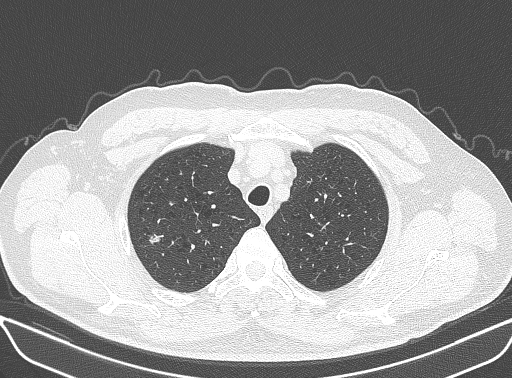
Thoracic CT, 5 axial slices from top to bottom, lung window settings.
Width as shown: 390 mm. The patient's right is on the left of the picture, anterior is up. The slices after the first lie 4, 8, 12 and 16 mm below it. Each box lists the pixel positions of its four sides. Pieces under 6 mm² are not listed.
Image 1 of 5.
A nodule is seen within the upper right lung, with aerated lung around it; it measures about 12 by 8 mm here. This slice lies near the upper end of the tumor. Location on the image: left=149, top=234, right=163, bottom=243.
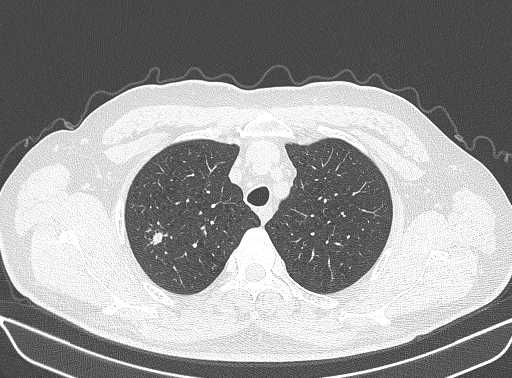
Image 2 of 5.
Two separate areas of tumor are outlined on this slice. The tumor lies in the upper right lung, surrounded by aerated lung. Part 1 measures about 17 by 16 mm. Part 2 measures about 4 by 3 mm. Part 1. It lies within left=146, top=226, right=165, bottom=247. Part 2. Its bounding box is left=167, top=234, right=170, bottom=236.
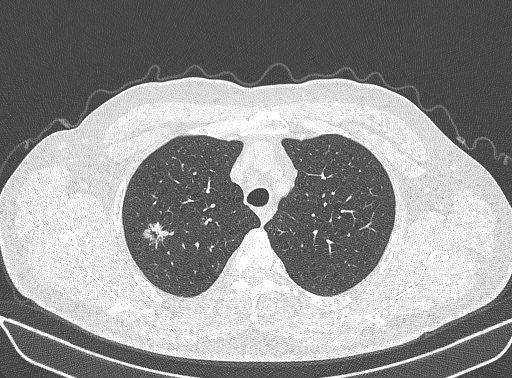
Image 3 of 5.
Nodule in the upper right lung, surrounded by aerated lung, about 2.3 x 1.8 cm in this plane. Location on the image: left=142, top=222, right=171, bottom=245.
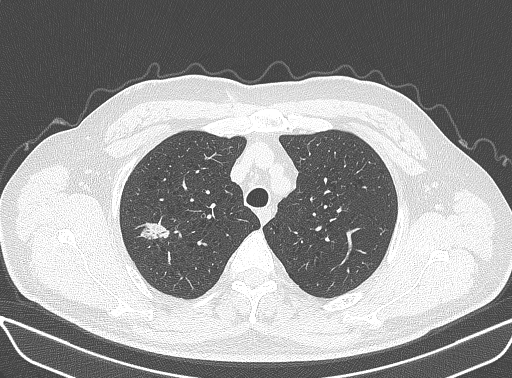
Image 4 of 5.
It measures about 22 by 17 mm on this slice. Location on the image: left=141, top=222, right=169, bottom=242.
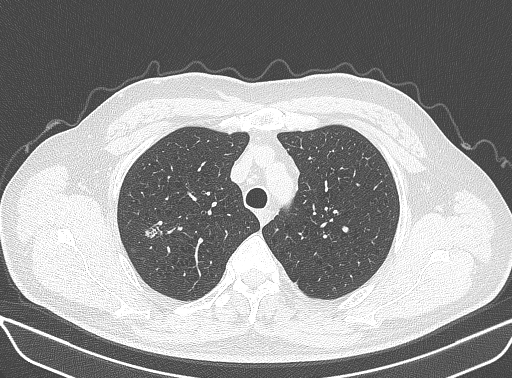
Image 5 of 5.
At this level it is about 1.8 x 1.2 cm. It lies within left=144, top=221, right=163, bottom=239.
IMPRESSION: Nodule measuring 23 x 18 mm on its widest slice and 23 mm from top to bottom, volume about 3.6 mL. Concerning for primary lung cancer.